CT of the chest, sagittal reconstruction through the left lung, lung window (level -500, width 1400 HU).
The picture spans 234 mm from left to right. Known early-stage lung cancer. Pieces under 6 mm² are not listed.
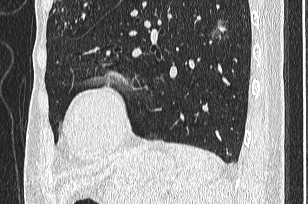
On this image: There is a nodule within the upper left lung, with aerated lung around it, posteriorly, measuring about 19 x 16 mm on this plane.
Impression: This is the known early-stage lung cancer.